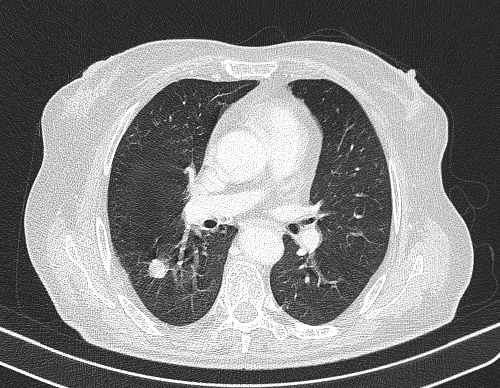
Thoracic CT, axial image through the mid lungs, lung window settings.
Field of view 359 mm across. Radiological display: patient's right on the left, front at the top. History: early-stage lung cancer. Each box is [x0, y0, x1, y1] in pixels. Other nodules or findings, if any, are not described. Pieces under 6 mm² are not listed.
Solid nodule in the mid right lung, surrounded by aerated lung, toward the back, about 1.8 x 1.6 cm in this plane. Position: [148, 258, 169, 279]. This is the known early-stage lung cancer.